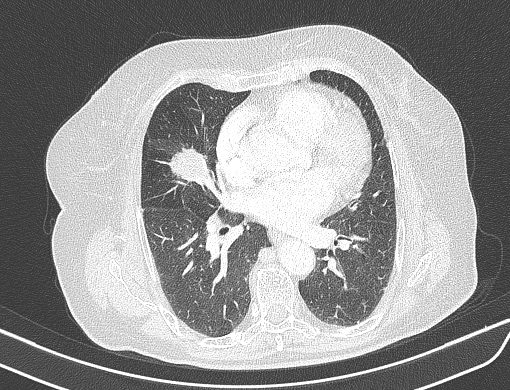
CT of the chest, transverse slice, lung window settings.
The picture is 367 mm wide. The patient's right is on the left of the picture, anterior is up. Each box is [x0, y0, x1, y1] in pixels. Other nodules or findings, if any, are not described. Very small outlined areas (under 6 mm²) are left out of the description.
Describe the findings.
This slice shows a solid mass in the right lung, surrounded by aerated lung, about 3.8 x 2.9 cm. Concerning for primary lung cancer.
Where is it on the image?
Position: [168, 146, 211, 191].